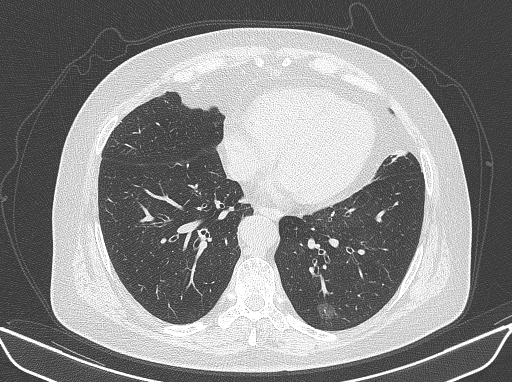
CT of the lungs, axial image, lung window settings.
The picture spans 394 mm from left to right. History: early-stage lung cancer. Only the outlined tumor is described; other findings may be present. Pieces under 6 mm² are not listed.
This slice shows a nodule within the lower left lung, with aerated lung around it, posteriorly, about 21 x 14 mm. In keeping with the known early-stage lung cancer.